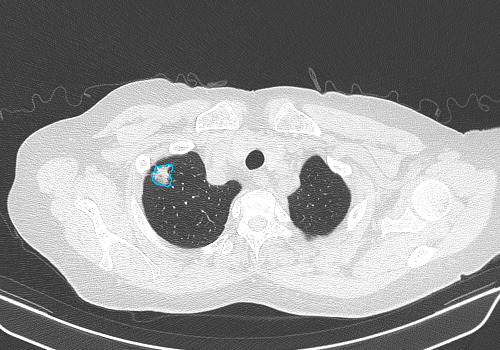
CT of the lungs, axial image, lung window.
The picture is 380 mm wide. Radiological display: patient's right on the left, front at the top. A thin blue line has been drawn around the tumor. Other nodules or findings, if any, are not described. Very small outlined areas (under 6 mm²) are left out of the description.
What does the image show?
There is a solid nodule within the upper right lung, with aerated lung around it, measuring about 18 by 16 mm on this slice. Suspicious for primary lung cancer.